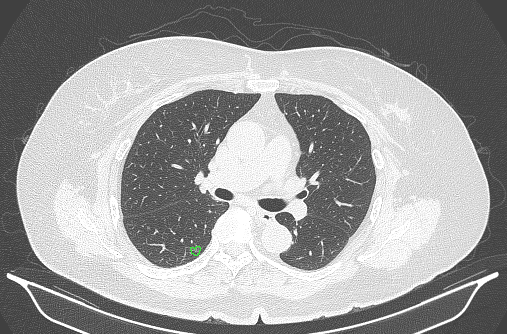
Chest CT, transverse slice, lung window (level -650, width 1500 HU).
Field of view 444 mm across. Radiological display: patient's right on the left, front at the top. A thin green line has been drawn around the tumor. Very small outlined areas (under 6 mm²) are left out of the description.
There is a nodule in the mid right lung, posteriorly, measuring about 8 by 8 mm on this slice. Primary lung cancer should be considered.